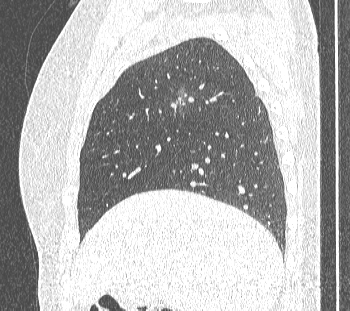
Chest CT, sagittal reformat of the right lung, lung window (level -700, width 1500 HU).
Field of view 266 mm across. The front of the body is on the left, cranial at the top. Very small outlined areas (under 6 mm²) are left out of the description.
On this image: A nodule is seen in the mid right lung, surrounded by aerated lung; it measures about 16 by 12 mm here.
IMPRESSION: Concerning for primary lung cancer.